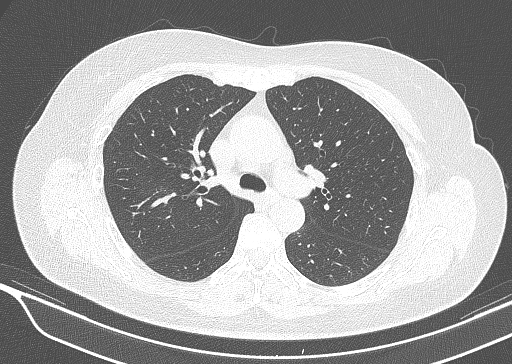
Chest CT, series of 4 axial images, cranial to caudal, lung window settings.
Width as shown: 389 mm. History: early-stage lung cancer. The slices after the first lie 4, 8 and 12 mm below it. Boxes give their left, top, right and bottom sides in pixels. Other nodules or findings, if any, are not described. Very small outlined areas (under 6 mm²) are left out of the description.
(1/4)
This slice shows a nodule in the right lung, about 12 x 10 mm. The tumor is larger on the slices below. Location on the image: left=148, top=188, right=161, bottom=199.
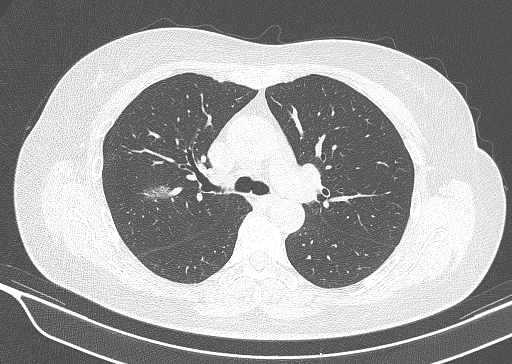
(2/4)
There is a nodule in the right lung, surrounded by aerated lung, measuring about 20 x 16 mm on this slice. Its bounding box is left=144, top=185, right=169, bottom=203.
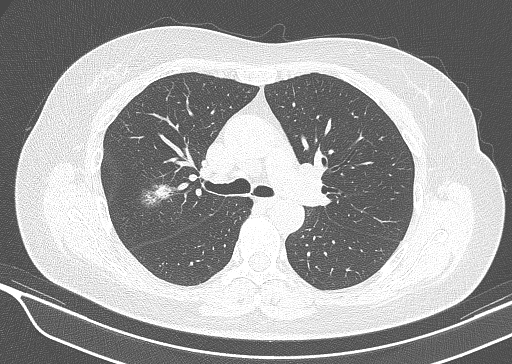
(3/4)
At this level it is about 2.7 x 2.0 cm. It lies within left=141, top=182, right=174, bottom=208.
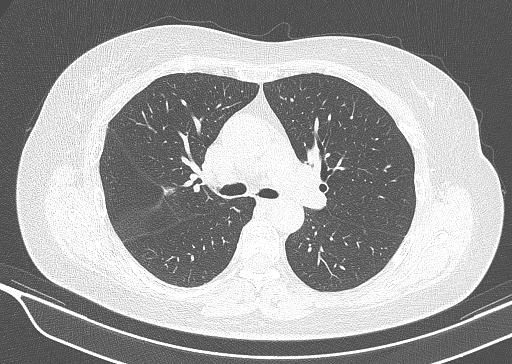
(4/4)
Four separate areas of tumor are outlined on this slice. The tumor lies within the right lung, with aerated lung around it. Part 1 measures about 1.1 x 1.0 cm. Part 2 measures about 5 x 5 mm. Part 3 measures about 5 by 5 mm. Part 4 measures about 5 x 5 mm. The tumor is larger on the slices above. Part 1. Position: left=161, top=186, right=173, bottom=197. Part 2. Its bounding box is left=144, top=200, right=149, bottom=205. Part 3. Its bounding box is left=149, top=195, right=154, bottom=200. Part 4. Location on the image: left=155, top=192, right=160, bottom=197.
IMPRESSION: The nodule measures 27 x 20 mm at its widest and spans 14 mm craniocaudally. This is the known early-stage lung cancer.